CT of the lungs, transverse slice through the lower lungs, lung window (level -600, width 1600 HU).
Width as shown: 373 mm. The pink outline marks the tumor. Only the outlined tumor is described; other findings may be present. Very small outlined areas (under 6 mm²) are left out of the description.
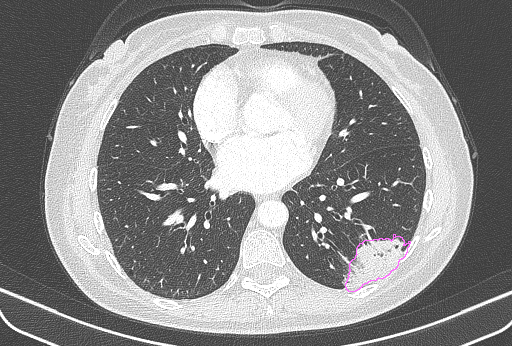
Description: There is a mass in the lower left lung, toward the back, measuring about 56 by 30 mm on this slice.
Summary: Primary lung cancer should be considered.